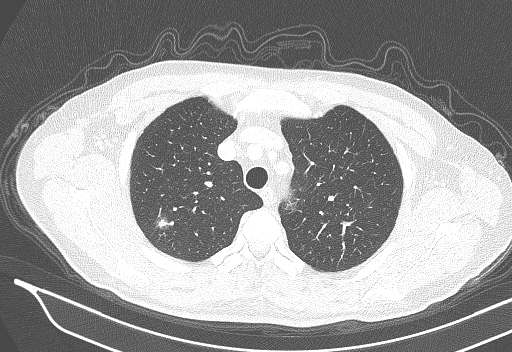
CT of the chest, transverse slice at the level of the upper lung zones, lung window.
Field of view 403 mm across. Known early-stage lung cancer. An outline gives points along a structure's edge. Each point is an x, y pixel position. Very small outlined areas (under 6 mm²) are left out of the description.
On this image: This slice shows a nodule within the upper right lung, with aerated lung around it, toward the back, about 16 x 12 mm. Outline: 157,216 166,217 169,227 165,228 163,230 160,230 158,227 152,226 151,222.
Conclusion: In keeping with the known early-stage lung cancer.